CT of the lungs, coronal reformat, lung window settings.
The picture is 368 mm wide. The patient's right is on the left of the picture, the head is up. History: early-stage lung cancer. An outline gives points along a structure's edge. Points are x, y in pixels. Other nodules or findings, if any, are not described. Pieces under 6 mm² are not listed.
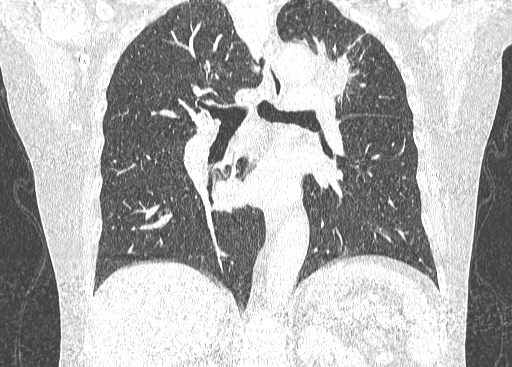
Description: This plane shows a solid mass within the upper left lung, about 3.6 x 3.2 cm. Outline: 341,50 346,51 346,55 350,61 348,67 352,75 350,89 344,95 335,96 334,98 332,96 325,96 319,91 317,85 318,77 316,58 321,56 323,51 328,51 331,57 333,53.
Conclusion: In keeping with the known early-stage lung cancer.